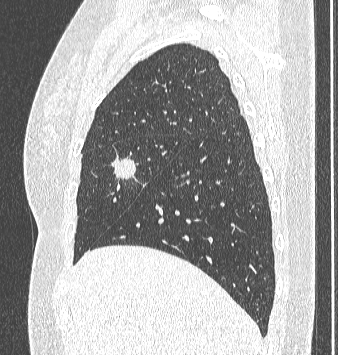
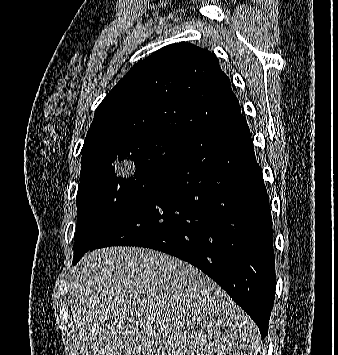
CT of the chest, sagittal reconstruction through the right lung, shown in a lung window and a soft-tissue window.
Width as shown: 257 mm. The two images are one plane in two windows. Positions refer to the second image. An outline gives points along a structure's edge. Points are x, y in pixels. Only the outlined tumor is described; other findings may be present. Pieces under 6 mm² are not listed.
FINDINGS: There is a solid nodule in the mid right lung, surrounded by aerated lung, anteriorly, measuring about 2.3 x 1.9 cm on this plane. Its outline runs through 120,157 129,157 135,163 133,179 130,182 125,181 123,177 121,178 116,177 111,161 112,159.
Impression: Suspicious for primary lung cancer.